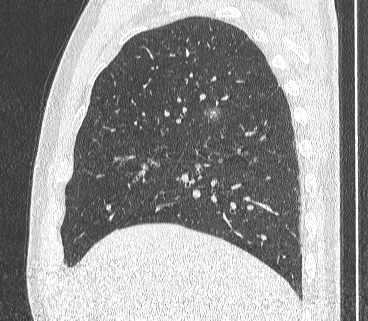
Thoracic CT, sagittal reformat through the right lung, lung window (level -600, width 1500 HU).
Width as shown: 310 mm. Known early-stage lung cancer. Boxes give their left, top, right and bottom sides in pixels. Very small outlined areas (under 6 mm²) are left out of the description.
Findings: Nodule in the mid right lung, surrounded by aerated lung, about 1.8 x 1.6 cm in this plane. Position: left=202, top=103, right=222, bottom=121.
Impression: In keeping with the known early-stage lung cancer.